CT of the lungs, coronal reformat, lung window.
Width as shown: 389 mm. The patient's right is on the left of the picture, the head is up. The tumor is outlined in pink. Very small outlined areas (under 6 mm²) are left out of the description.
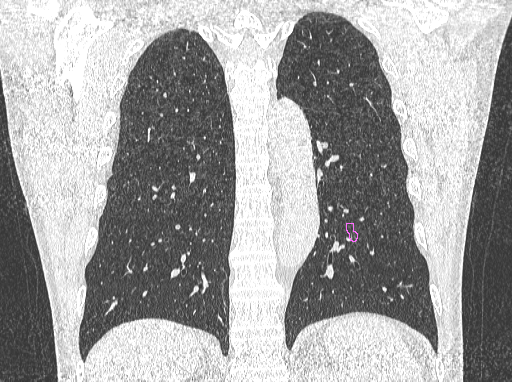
FINDINGS: This plane shows a nodule in the lower left lung, surrounded by aerated lung, about 14 by 6 mm.
IMPRESSION: Suspicious for primary lung cancer.